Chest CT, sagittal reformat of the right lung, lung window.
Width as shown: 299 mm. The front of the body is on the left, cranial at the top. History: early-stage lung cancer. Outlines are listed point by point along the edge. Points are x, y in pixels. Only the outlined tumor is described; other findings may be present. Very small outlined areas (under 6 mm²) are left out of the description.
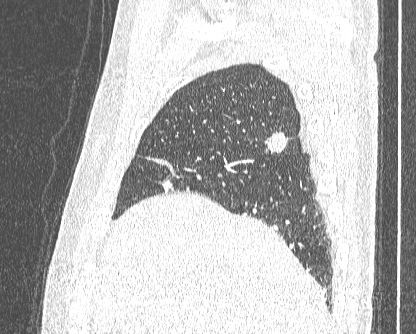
{"findings": "Solid nodule in the mid right lung, surrounded by aerated lung, toward the back, about 1.8 x 1.5 cm in this plane.", "position": "Its outline runs through 276,131 282,131 283,134 287,138 289,138 285,148 281,152 269,151 267,145 269,136 271,135 272,132.", "impression": "This is the known early-stage lung cancer."}